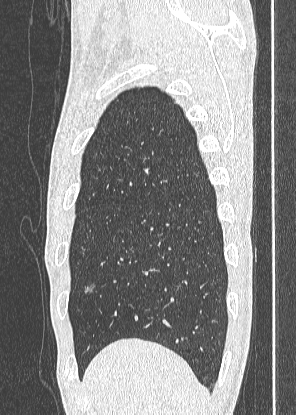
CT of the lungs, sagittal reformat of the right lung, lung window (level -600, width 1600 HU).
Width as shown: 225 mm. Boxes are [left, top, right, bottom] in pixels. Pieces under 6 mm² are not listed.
Nodule in the lower right lung, surrounded by aerated lung, anteriorly, about 11 by 8 mm in this plane. Its bounding box is [84, 283, 94, 295]. Suspicious for primary lung cancer.